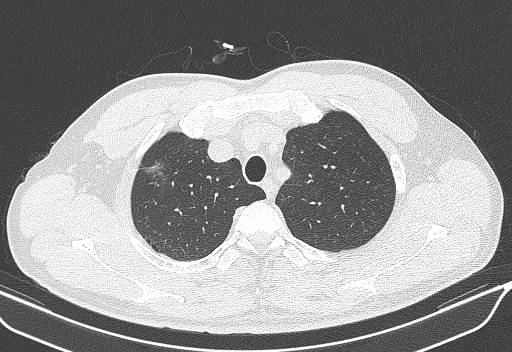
Thoracic CT, series of 5 axial images, cranial to caudal, lung window settings.
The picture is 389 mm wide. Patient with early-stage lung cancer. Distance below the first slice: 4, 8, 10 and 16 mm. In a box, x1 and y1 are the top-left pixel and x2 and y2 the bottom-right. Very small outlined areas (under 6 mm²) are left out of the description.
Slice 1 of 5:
This slice shows a nodule within the upper right lung, with aerated lung around it, about 15 by 13 mm.
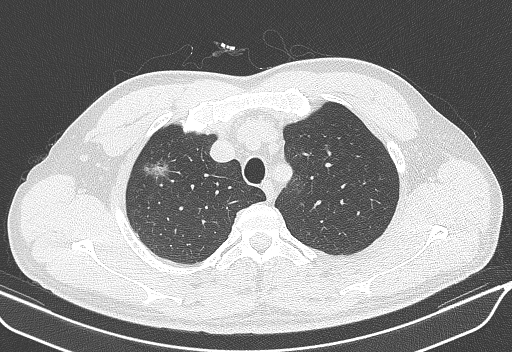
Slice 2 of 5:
The nodule measures about 2.1 x 1.8 cm here.
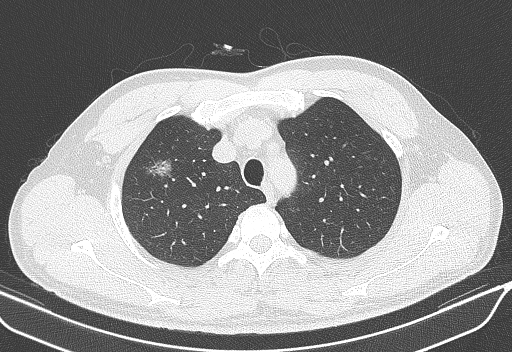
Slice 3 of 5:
At this level it is about 20 x 15 mm.
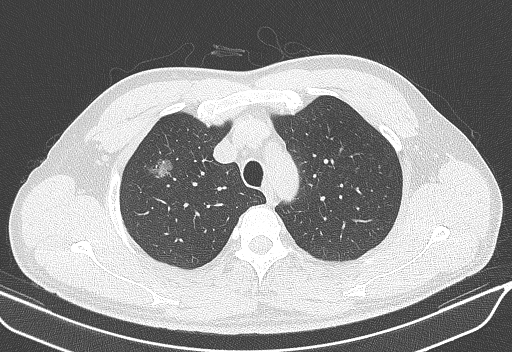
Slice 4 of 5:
It measures about 18 by 14 mm on this slice.
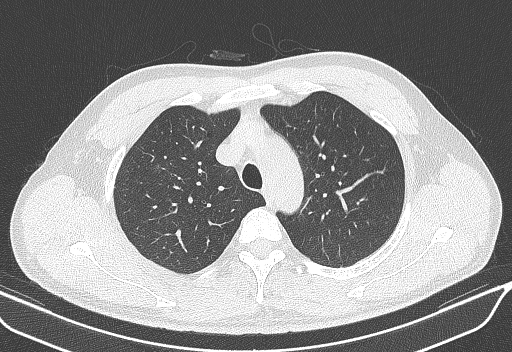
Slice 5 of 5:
The nodule measures about 11 x 9 mm here. The tumor is larger on the slices above. Position: x1=156 y1=164 x2=170 y2=175.
IMPRESSION: The nodule measures 21 x 18 mm at its widest and spans 19 mm craniocaudally. In keeping with the known early-stage lung cancer.